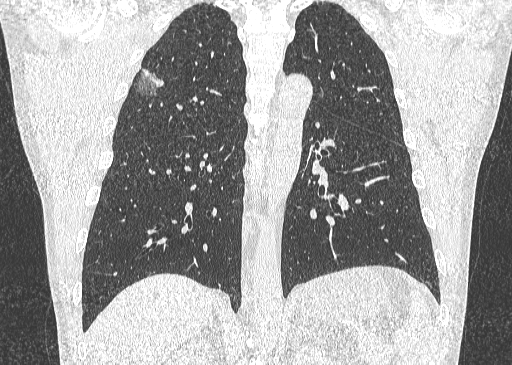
Thoracic CT, coronal reconstruction, lung window (level -600, width 1500 HU).
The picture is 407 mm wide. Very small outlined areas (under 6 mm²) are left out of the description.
- Findings: This plane shows a nodule within the upper right lung, with aerated lung around it, about 2.2 x 2.1 cm.
- Impression: Primary lung cancer should be considered.